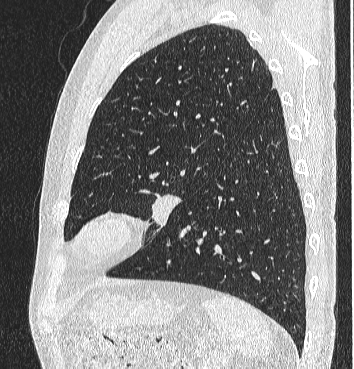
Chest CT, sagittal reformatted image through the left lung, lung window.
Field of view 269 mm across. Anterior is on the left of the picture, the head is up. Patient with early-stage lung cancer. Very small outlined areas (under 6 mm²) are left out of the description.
On this image: Solid nodule within the left lung, with aerated lung around it, about 2.9 x 2.3 cm in this plane.
IMPRESSION: This is the known early-stage lung cancer.